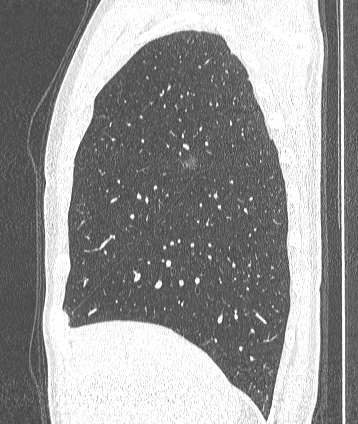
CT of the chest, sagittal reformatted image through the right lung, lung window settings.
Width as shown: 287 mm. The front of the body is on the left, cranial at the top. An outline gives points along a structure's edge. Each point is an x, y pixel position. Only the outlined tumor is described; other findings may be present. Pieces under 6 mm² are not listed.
- Findings: This plane shows a lesion in the mid right lung, surrounded by aerated lung, about 15 x 12 mm.
- Position: Its edge follows 190,156 198,157 197,161 192,162 193,164 195,164 195,168 193,170 191,170 190,168 188,170 187,168 185,168 183,166 183,163.
- Impression: Suspicious for primary lung cancer.